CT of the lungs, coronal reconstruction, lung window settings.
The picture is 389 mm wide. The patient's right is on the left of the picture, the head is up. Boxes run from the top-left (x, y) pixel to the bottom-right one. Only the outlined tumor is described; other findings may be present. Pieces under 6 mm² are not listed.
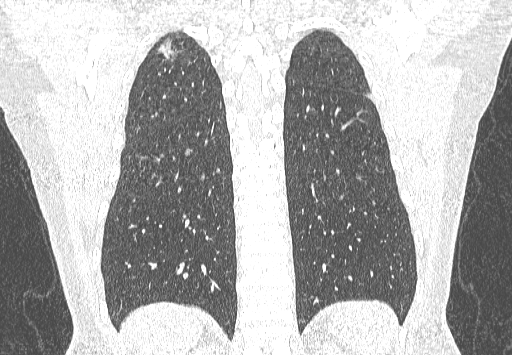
Findings: This plane shows a nodule in the upper right lung, surrounded by aerated lung, about 17 by 15 mm. Position: (159, 45) to (177, 63).
Summary: Suspicious for primary lung cancer.